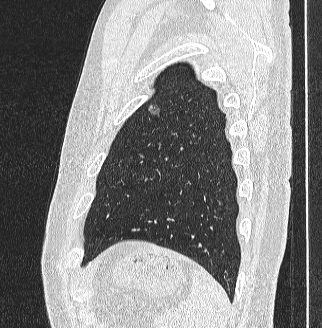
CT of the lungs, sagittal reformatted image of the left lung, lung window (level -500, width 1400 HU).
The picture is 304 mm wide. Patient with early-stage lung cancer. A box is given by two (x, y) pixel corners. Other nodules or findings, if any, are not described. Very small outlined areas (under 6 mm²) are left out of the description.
FINDINGS: Nodule in the left lung, surrounded by aerated lung, about 15 x 13 mm in this plane. It lies within (148, 103)-(160, 116).
Impression: In keeping with the known early-stage lung cancer.